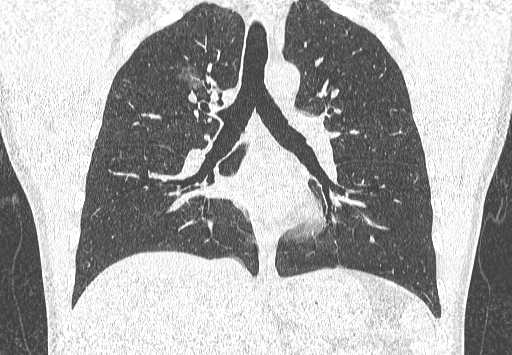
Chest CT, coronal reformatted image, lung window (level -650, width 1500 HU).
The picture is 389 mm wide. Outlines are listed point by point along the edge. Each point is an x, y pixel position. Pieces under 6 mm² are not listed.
Description: There is a nodule within the upper right lung, with aerated lung around it, measuring about 26 by 17 mm on this plane. Its outline runs through 187,64 190,64 192,67 197,68 197,74 199,75 200,78 206,78 206,83 203,84 202,89 195,89 194,86 192,85 190,86 187,82 181,82 178,78 175,78 175,72 177,76 179,68 181,66 185,67.
Impression: Primary lung cancer should be considered.